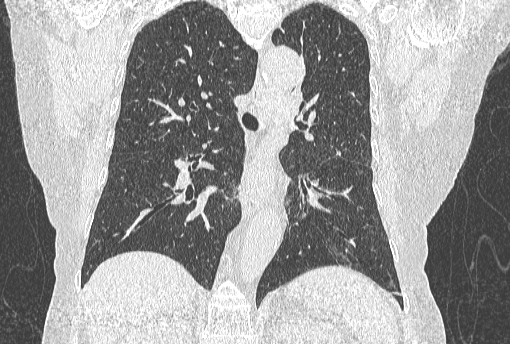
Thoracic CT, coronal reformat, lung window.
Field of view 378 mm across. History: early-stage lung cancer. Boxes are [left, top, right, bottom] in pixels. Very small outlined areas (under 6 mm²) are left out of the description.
There is a nodule in the mid left lung, surrounded by aerated lung, measuring about 6 x 5 mm on this plane. Only the margin of the tumor lies in this plane. It lies within [337, 150, 342, 156].